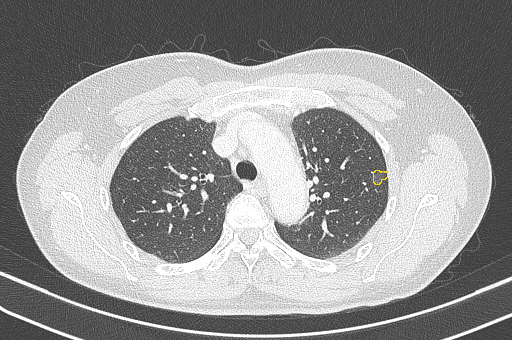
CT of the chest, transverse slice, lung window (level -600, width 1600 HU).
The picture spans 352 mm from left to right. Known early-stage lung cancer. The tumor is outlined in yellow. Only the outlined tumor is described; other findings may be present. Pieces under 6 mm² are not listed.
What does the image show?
This slice shows a nodule within the left lung, about 11 x 8 mm. This slice lies near the upper end of the tumor.